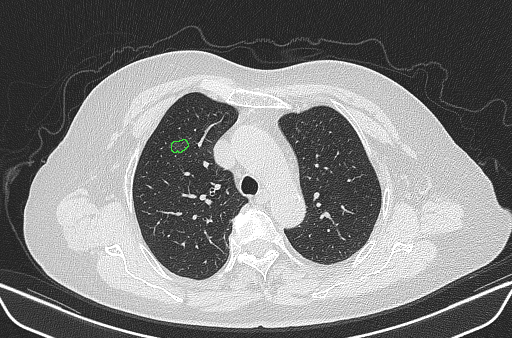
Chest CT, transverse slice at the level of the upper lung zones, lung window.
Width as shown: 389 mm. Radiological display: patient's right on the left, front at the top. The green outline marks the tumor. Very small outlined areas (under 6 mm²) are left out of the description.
Nodule in the upper right lung, surrounded by aerated lung, anteriorly, about 13 by 9 mm in this plane. Concerning for primary lung cancer.